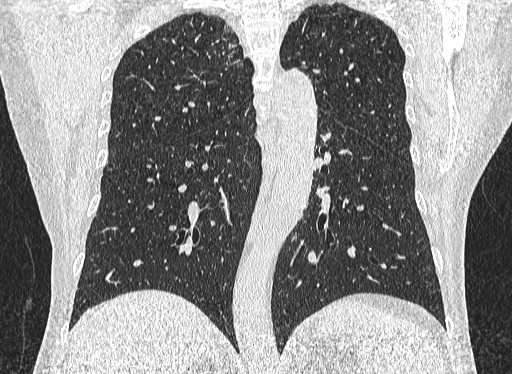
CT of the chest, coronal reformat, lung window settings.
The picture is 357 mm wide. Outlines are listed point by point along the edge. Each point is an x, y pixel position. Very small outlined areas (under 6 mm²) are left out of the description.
- Findings: Three separate areas of tumor are outlined on this plane. The tumor lies within the upper right lung. Part 1 measures about 9 by 7 mm. Part 2 measures about 8 x 6 mm. Part 3 measures about 7 by 6 mm. This plane passes near the tumor's edge.
- Position: Part 1. Its edge follows (226, 24) (229, 24) (229, 35) (224, 35) (222, 29) (222, 27). Part 2. Its outline runs through (228, 50) (232, 53) (231, 59) (228, 59) (226, 55) (223, 55) (223, 52) (227, 52). Part 3. Its edge follows (231, 40) (234, 40) (237, 43) (236, 48) (231, 48).